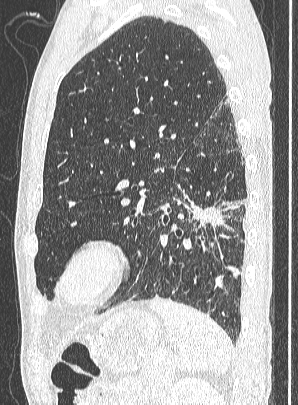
Chest CT, sagittal reconstruction through the left lung, lung window settings.
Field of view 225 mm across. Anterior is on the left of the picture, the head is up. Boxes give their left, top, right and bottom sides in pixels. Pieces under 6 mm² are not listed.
Findings: This plane shows a mass within the left lung, with aerated lung around it, posteriorly, about 3.0 x 2.0 cm. It lies within left=189, top=206, right=226, bottom=227.
Conclusion: Concerning for primary lung cancer.